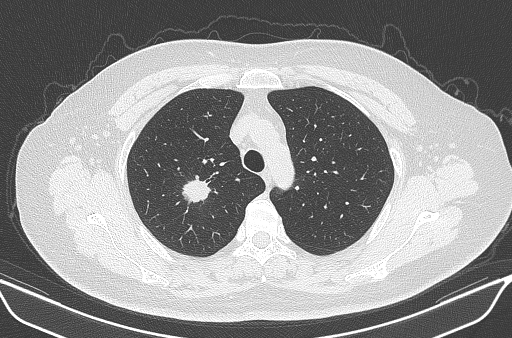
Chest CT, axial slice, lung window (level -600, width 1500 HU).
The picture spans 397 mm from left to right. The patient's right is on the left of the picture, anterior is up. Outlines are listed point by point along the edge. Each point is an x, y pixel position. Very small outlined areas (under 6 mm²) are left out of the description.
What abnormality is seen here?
Solid nodule within the upper right lung, with aerated lung around it, about 23 by 19 mm in this plane. Primary lung cancer should be considered.
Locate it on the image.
Its edge follows 196,180 207,183 210,190 210,194 204,200 187,201 182,194 182,186 188,182.